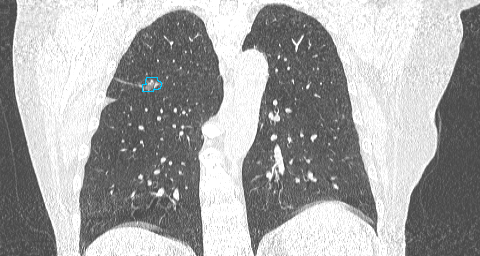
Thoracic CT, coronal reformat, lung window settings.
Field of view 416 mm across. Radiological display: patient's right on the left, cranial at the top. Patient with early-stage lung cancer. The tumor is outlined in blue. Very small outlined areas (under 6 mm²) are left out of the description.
Description: Nodule in the right lung, surrounded by aerated lung, about 17 by 12 mm in this plane.
Summary: In keeping with the known early-stage lung cancer.